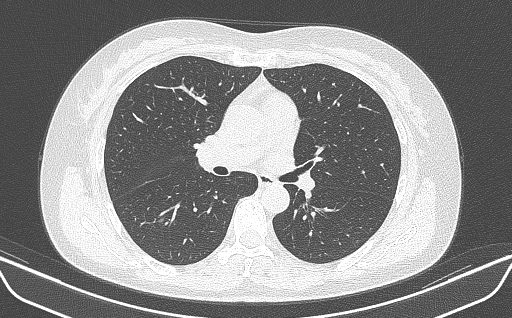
CT of the chest, transverse slice, lung window settings.
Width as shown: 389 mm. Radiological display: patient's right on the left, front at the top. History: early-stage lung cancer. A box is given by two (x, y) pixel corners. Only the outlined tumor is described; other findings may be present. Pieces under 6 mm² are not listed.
FINDINGS: There is a nodule within the mid right lung, with aerated lung around it, toward the back, measuring about 19 by 9 mm on this slice. Location on the image: (140, 216)-(163, 226).
Impression: This is the known early-stage lung cancer.